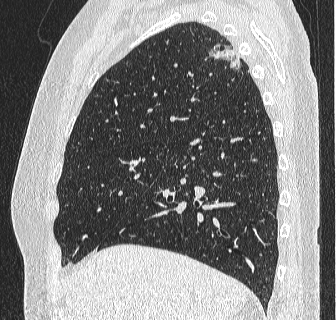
Thoracic CT, sagittal reconstruction of the right lung, lung window settings.
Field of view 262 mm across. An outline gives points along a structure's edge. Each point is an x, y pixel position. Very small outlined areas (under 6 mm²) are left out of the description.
FINDINGS: A mass is seen within the upper right lung, posteriorly; it measures about 3.1 x 2.1 cm here. Outline: (215, 44) (229, 45) (234, 51) (239, 51) (239, 59) (242, 64) (237, 71) (232, 69) (230, 64) (226, 63) (224, 60) (223, 62) (220, 62) (219, 60) (215, 60) (212, 57) (210, 59) (213, 61) (213, 63) (208, 63) (205, 66) (204, 61) (208, 55) (209, 49).
Conclusion: Primary lung cancer should be considered.